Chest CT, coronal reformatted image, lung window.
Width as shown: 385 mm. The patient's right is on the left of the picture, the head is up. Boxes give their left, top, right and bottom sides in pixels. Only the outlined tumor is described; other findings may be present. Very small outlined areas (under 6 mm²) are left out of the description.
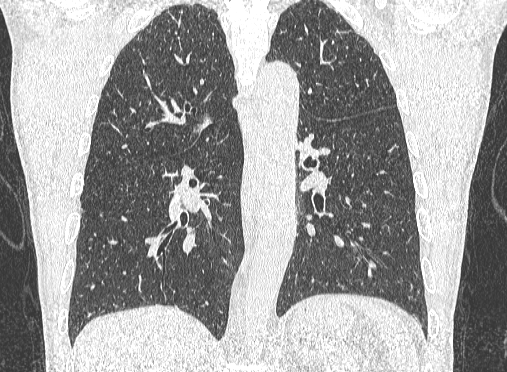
- Findings: Nodule in the right lung, about 2.1 x 1.2 cm in this plane.
- Position: Its bounding box is left=194, top=113, right=213, bottom=133.
- Impression: Concerning for primary lung cancer.